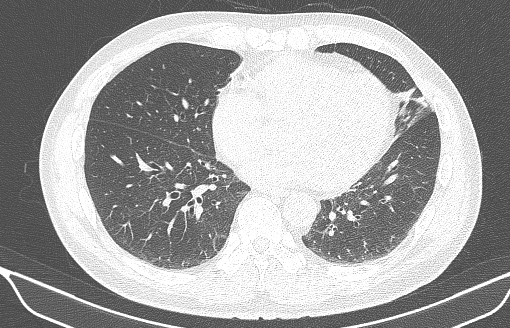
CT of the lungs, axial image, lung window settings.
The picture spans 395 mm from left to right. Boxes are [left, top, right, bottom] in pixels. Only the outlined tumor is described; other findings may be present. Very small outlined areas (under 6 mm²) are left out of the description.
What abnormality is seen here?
There is a nodule within the lower left lung, anteriorly, measuring about 20 x 13 mm on this slice. Suspicious for primary lung cancer.
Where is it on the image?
It lies within [395, 96, 411, 121].